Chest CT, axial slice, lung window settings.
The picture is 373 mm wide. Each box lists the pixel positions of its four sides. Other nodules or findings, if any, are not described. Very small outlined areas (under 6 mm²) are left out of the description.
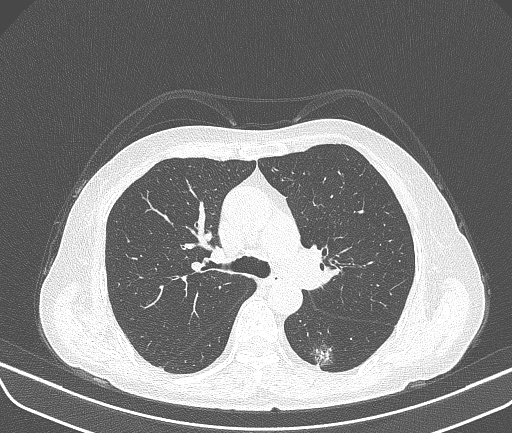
Findings: This slice shows a nodule within the left lung, toward the back, about 20 by 17 mm. Its bounding box is left=307, top=344, right=333, bottom=366.
Conclusion: Primary lung cancer should be considered.